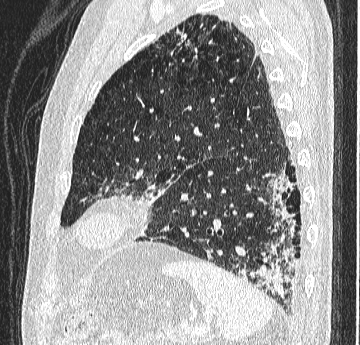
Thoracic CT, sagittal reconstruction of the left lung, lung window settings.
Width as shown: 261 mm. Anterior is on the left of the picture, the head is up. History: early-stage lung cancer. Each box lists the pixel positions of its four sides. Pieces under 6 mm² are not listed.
This plane shows a nodule within the upper left lung, with aerated lung around it, about 11 by 11 mm. This plane passes near the tumor's edge. Its bounding box is left=175, top=29, right=187, bottom=42.